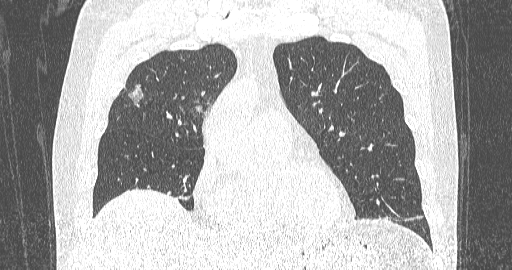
CT of the chest, coronal reformat, lung window (level -700, width 1500 HU).
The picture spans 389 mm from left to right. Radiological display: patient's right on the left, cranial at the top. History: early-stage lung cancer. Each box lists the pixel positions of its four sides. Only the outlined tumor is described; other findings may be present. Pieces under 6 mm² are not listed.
FINDINGS: Nodule in the mid right lung, surrounded by aerated lung, about 17 x 13 mm in this plane. It lies within left=128, top=82, right=143, bottom=103.
Summary: In keeping with the known early-stage lung cancer.